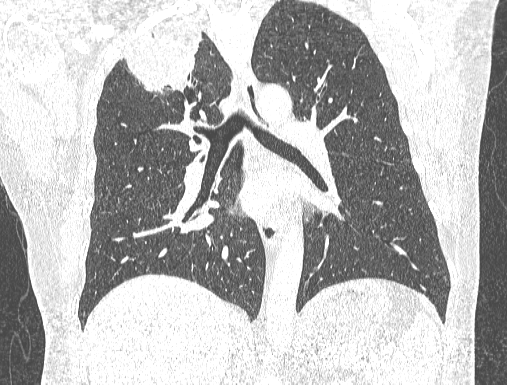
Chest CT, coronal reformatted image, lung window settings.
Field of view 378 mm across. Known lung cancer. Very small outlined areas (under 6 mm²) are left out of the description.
Description: Solid mass within the upper right lung, about 63 by 51 mm in this plane.
Summary: In keeping with the known lung cancer.